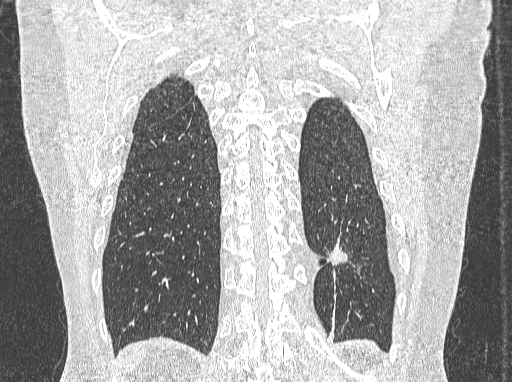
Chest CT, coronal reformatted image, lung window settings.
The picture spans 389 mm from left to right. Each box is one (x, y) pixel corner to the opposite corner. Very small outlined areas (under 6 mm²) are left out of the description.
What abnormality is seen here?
A solid nodule is seen within the lower left lung, with aerated lung around it; it measures about 2.2 x 2.0 cm here. Suspicious for primary lung cancer.
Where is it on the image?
It lies within (326, 240) to (351, 266).